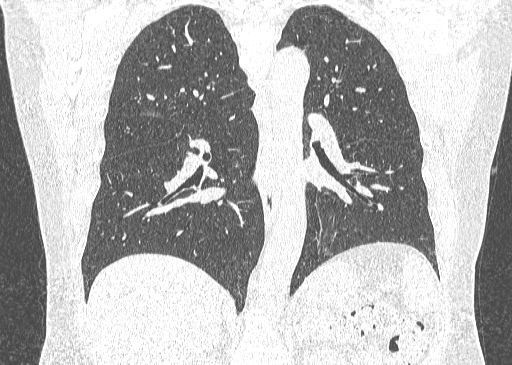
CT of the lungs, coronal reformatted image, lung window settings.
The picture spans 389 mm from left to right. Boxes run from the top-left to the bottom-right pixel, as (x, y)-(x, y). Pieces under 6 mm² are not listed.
Nodule within the right lung, with aerated lung around it, about 9 by 7 mm in this plane. This plane passes near the tumor's edge. It lies within (149, 109)-(159, 115).